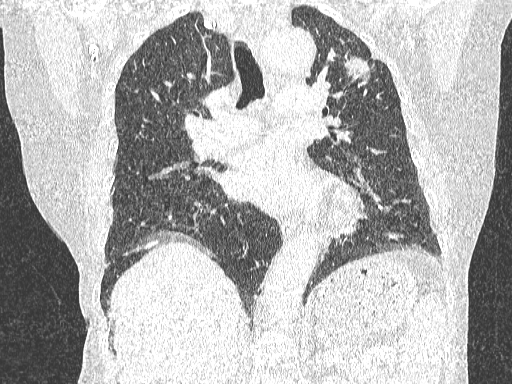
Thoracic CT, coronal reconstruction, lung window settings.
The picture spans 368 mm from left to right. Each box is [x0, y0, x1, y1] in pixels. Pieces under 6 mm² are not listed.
This plane shows a solid nodule within the upper left lung, with aerated lung around it, about 24 x 21 mm. Location on the image: [344, 56, 371, 78]. Suspicious for primary lung cancer.